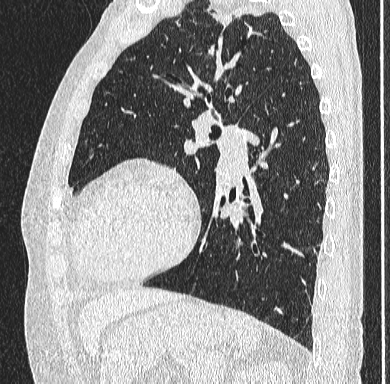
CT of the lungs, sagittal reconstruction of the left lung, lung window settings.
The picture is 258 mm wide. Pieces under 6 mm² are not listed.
There is a nodule in the lower left lung, surrounded by aerated lung, measuring about 18 by 8 mm on this plane. Concerning for primary lung cancer.